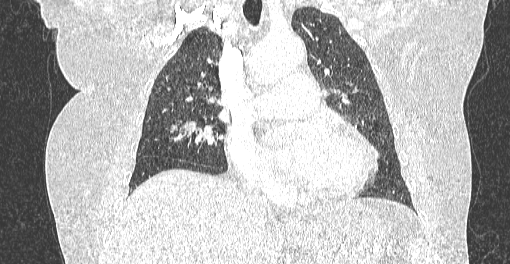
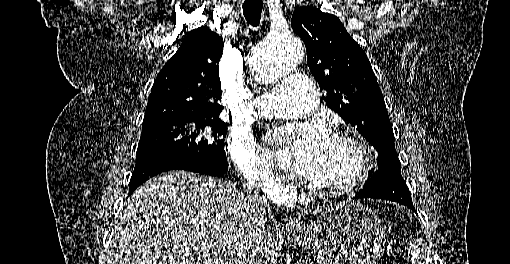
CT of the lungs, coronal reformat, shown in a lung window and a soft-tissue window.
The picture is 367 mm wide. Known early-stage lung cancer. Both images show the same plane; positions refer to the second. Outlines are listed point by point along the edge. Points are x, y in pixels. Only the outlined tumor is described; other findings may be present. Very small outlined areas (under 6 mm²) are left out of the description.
{"findings": "This plane shows a mass in the mid right lung, surrounded by aerated lung, about 33 by 17 mm.", "position": "Its edge follows (177, 121) (199, 122) (203, 129) (210, 129) (211, 144) (206, 145) (202, 140) (200, 145) (195, 145) (192, 137) (189, 140) (181, 138) (178, 132) (180, 128) (178, 124) (175, 129) (175, 134) (170, 135) (169, 129) (172, 127) (173, 122).", "impression": "This is the known early-stage lung cancer."}